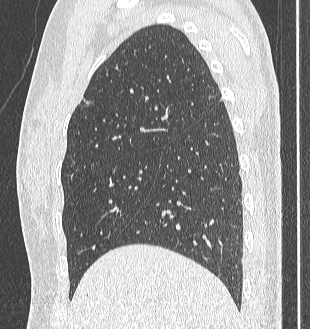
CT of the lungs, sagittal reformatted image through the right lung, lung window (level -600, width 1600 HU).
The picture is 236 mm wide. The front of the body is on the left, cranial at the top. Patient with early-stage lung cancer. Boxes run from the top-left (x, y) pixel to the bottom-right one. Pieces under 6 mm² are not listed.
Description: Nodule within the right lung, anteriorly, about 11 by 10 mm in this plane. Location on the image: (80, 97) to (92, 107).
Conclusion: This is the known early-stage lung cancer.